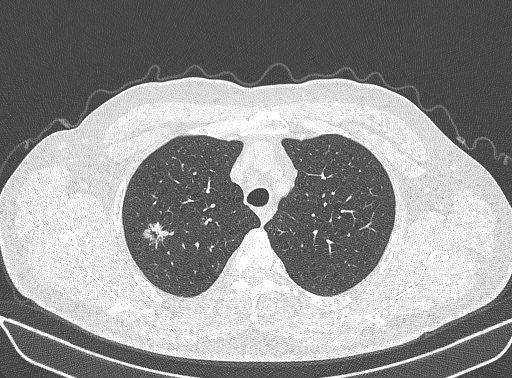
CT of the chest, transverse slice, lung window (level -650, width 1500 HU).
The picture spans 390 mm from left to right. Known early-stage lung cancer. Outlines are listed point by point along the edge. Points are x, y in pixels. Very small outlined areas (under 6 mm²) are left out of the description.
Findings: This slice shows a nodule within the upper right lung, with aerated lung around it, about 23 x 18 mm. Its outline runs through (153, 222) (156, 224) (160, 223) (161, 227) (165, 228) (171, 234) (169, 238) (167, 237) (160, 244) (157, 245) (150, 243) (148, 237) (147, 236) (144, 237) (142, 235) (145, 229) (144, 227) (149, 223).
Impression: This is the known early-stage lung cancer.